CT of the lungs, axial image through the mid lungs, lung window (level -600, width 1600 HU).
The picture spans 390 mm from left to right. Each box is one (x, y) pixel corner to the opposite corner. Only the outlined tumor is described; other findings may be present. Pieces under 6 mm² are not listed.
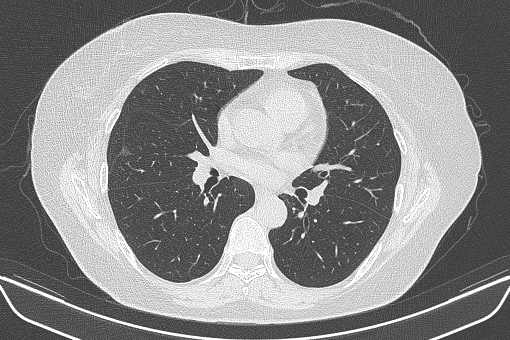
- Findings: A nodule is seen within the mid right lung, with aerated lung around it; it measures about 8 x 6 mm here. The tumor is larger on the slices below.
- Position: (121, 148) to (130, 153).